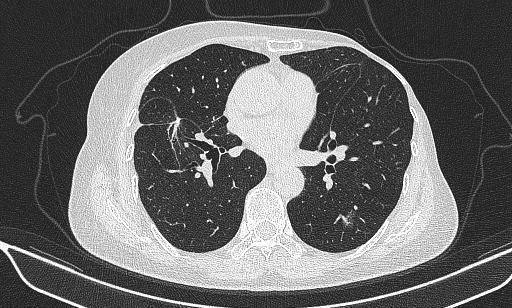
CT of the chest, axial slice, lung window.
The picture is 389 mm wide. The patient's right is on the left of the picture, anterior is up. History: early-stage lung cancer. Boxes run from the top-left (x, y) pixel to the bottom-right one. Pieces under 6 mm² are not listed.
Description: Nodule within the upper left lung, with aerated lung around it, posteriorly, about 1.5 x 1.0 cm in this plane. Its bounding box is (342, 210) to (354, 228).
Impression: This is the known early-stage lung cancer.